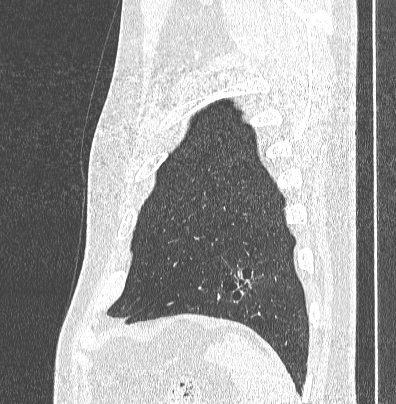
Thoracic CT, sagittal reformatted image through the left lung, lung window.
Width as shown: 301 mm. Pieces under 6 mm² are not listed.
{"findings": "Mass in the lower left lung, surrounded by aerated lung, about 39 x 27 mm in this plane.", "impression": "Primary lung cancer should be considered."}